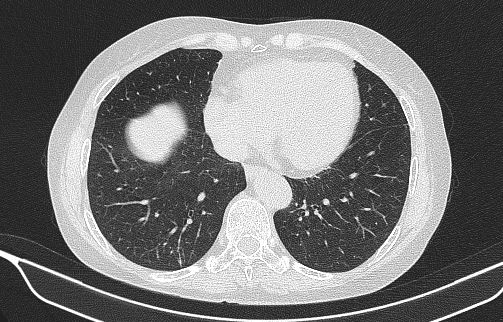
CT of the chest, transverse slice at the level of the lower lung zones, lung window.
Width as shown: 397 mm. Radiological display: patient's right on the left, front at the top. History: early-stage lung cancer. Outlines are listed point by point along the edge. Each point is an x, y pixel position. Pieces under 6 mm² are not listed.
A nodule is seen in the lower right lung, surrounded by aerated lung, posteriorly; it measures about 4 x 3 mm here. This slice lies near the lower end of the tumor. Its edge follows 179,246 182,246 182,248 179,248.